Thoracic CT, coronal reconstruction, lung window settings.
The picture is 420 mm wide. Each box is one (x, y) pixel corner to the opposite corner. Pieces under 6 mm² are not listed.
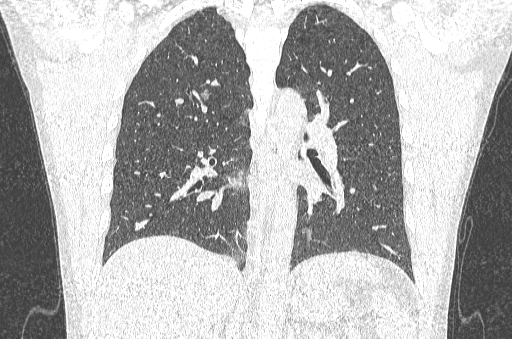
There is a nodule within the right lung, with aerated lung around it, measuring about 1.3 x 1.1 cm on this plane. Position: (198, 87) to (211, 100). Primary lung cancer should be considered.